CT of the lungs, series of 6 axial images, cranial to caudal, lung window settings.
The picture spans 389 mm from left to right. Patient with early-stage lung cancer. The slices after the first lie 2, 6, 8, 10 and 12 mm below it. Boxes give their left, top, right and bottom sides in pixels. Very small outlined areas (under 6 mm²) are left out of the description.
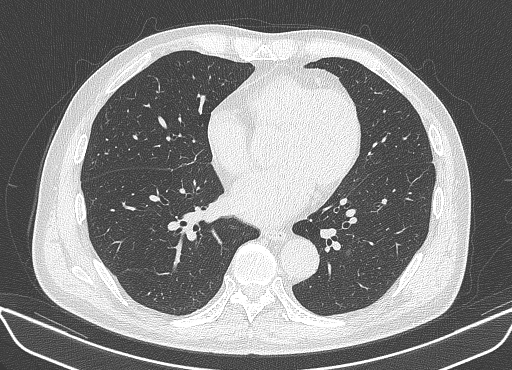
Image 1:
This slice shows a nodule in the left lung, surrounded by aerated lung, toward the back, about 11 by 9 mm. Its bounding box is left=344, top=247, right=357, bottom=258.
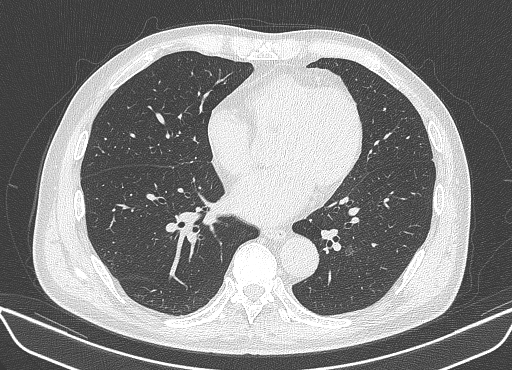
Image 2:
This slice shows a nodule in the lower left lung, surrounded by aerated lung, posteriorly, about 14 x 12 mm. Position: left=344, top=242, right=359, bottom=258.
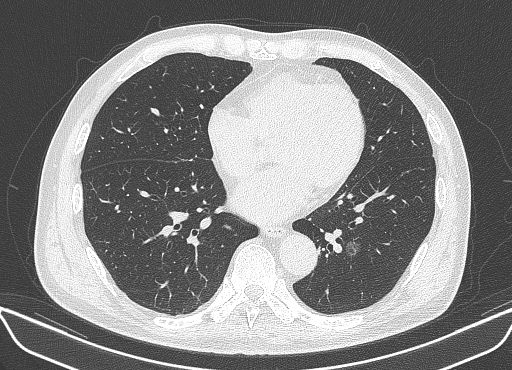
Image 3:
At this level it is about 14 by 13 mm. It lies within left=345, top=242, right=361, bottom=257.
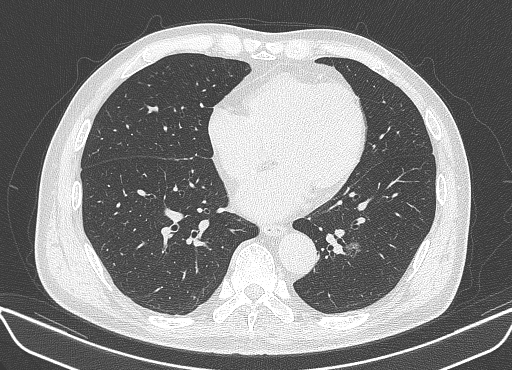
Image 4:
It measures about 1.5 x 1.4 cm on this slice. Its bounding box is left=345, top=241, right=362, bottom=258.
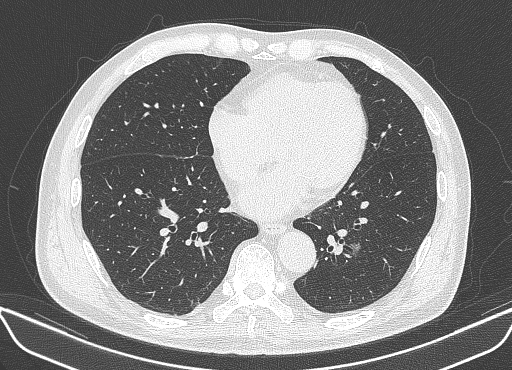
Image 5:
The nodule measures about 14 x 13 mm here. Position: left=346, top=240, right=361, bottom=257.
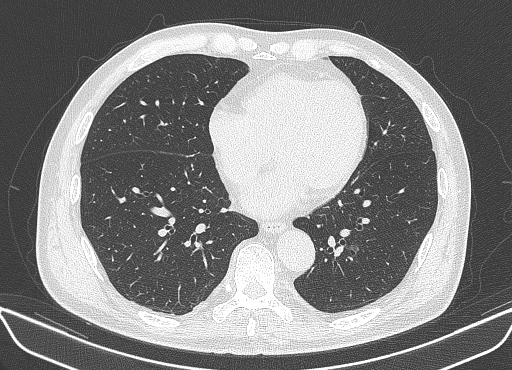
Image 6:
The nodule measures about 1.4 x 1.2 cm here. Its bounding box is left=346, top=241, right=362, bottom=256.
Conclusion: The nodule measures 15 by 14 mm at its widest and spans 16 mm craniocaudally. In keeping with the known early-stage lung cancer.